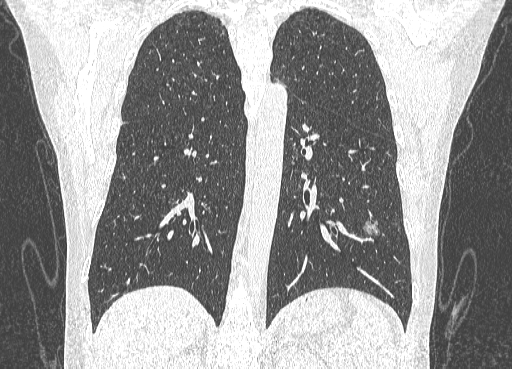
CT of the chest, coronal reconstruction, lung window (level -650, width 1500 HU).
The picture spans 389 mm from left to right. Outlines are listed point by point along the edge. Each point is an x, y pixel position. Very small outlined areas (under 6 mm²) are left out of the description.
{"findings": "A nodule is seen in the lower left lung, surrounded by aerated lung; it measures about 1.7 x 1.4 cm here.", "position": "Its edge follows 367,218 375,218 380,230 379,236 369,236 367,232 364,232 364,224 366,223.", "impression": "Suspicious for primary lung cancer."}